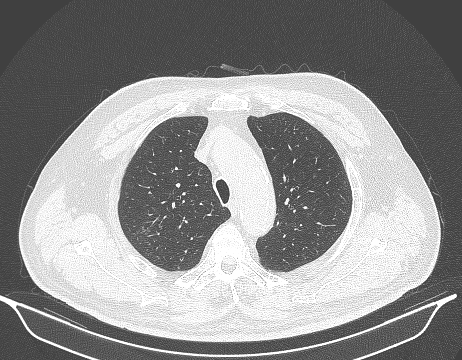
CT of the lungs, axial slice, lung window settings.
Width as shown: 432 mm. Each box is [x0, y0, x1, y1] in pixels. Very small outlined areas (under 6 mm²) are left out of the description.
On this image: A nodule is seen within the upper right lung, with aerated lung around it, toward the back; it measures about 13 x 8 mm here. Its bounding box is [137, 227, 150, 235].
IMPRESSION: Primary lung cancer should be considered.